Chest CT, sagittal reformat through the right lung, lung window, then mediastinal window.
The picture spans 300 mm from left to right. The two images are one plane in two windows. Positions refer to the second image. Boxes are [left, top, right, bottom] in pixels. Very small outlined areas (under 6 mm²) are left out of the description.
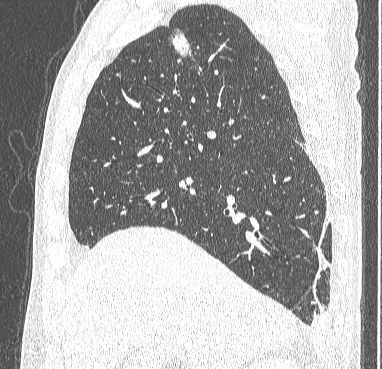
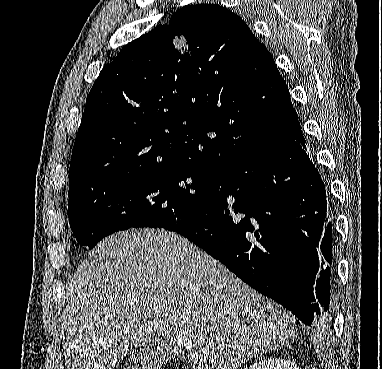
FINDINGS: Lesion in the upper right lung, surrounded by aerated lung, about 2.7 x 1.4 cm in this plane. It lies within [171, 27, 192, 58].
Summary: Primary lung cancer should be considered.